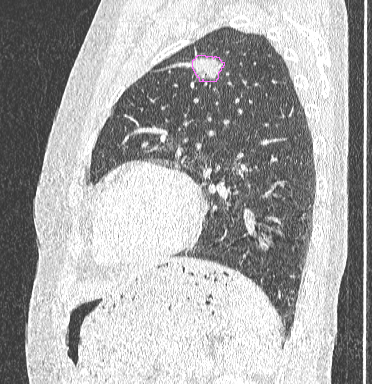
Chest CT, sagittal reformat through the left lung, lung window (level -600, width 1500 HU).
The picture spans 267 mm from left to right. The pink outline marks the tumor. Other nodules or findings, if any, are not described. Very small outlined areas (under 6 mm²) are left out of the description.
There is a solid nodule in the upper left lung, surrounded by aerated lung, measuring about 22 x 19 mm on this plane. Primary lung cancer should be considered.